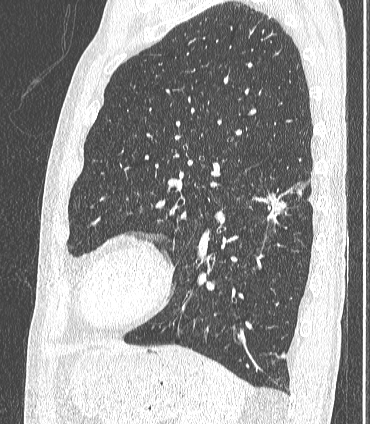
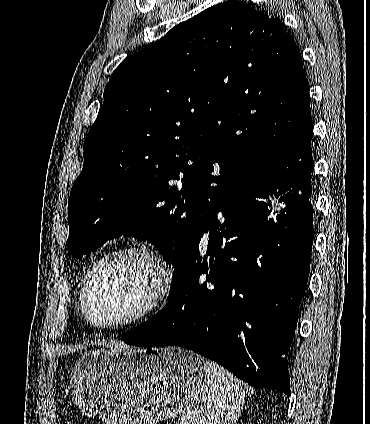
Thoracic CT, sagittal reformat of the left lung, lung window, then mediastinal window.
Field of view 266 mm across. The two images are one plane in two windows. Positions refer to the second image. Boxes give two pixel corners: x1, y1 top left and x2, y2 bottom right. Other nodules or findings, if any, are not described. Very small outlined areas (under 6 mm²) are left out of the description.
FINDINGS: Solid nodule within the mid left lung, with aerated lung around it, toward the back, about 20 by 14 mm in this plane. Position: x1=264 y1=195 x2=281 y2=220.
Summary: Concerning for primary lung cancer.